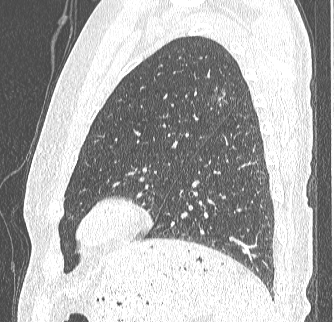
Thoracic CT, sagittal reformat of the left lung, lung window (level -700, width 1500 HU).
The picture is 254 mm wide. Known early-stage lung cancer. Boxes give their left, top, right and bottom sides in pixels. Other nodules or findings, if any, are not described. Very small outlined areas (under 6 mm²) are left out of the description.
On this image: Nodule in the left lung, surrounded by aerated lung, toward the back, about 21 x 13 mm in this plane. It lies within left=209, top=86, right=227, bottom=107.
IMPRESSION: In keeping with the known early-stage lung cancer.